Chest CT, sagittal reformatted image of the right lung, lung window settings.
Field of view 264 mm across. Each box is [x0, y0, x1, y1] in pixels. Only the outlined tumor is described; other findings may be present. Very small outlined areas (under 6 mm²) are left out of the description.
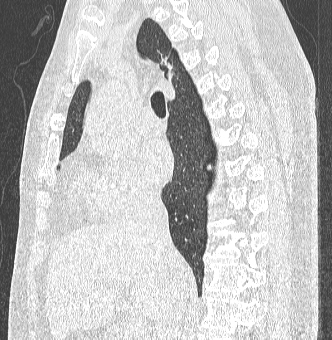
Description: Nodule in the upper right lung, about 1.5 x 1.1 cm in this plane. Position: [158, 55, 171, 71].
Summary: Suspicious for primary lung cancer.